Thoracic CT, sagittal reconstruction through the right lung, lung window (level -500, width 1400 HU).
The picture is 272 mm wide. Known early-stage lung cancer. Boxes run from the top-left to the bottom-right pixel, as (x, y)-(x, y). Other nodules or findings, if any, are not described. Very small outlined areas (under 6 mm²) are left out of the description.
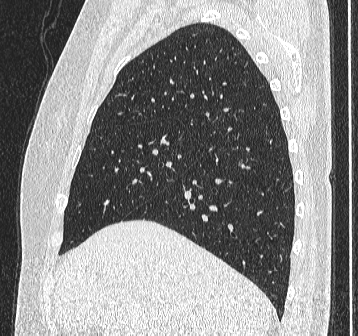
FINDINGS: This plane shows a nodule within the mid right lung, with aerated lung around it, toward the back, about 13 x 9 mm. Location on the image: (237, 158)-(251, 169).
Conclusion: This is the known early-stage lung cancer.